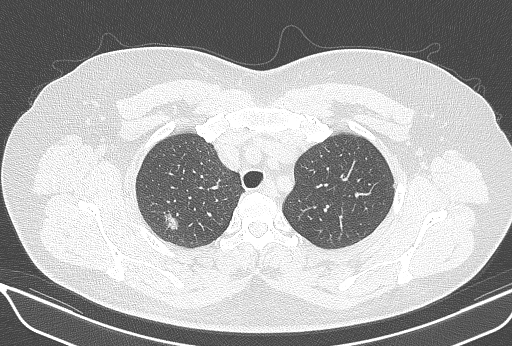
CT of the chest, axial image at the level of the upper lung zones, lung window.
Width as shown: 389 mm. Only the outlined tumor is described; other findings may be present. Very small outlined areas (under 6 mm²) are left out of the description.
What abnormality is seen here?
This slice shows a nodule within the upper right lung, with aerated lung around it, toward the back, about 16 by 11 mm. Primary lung cancer should be considered.